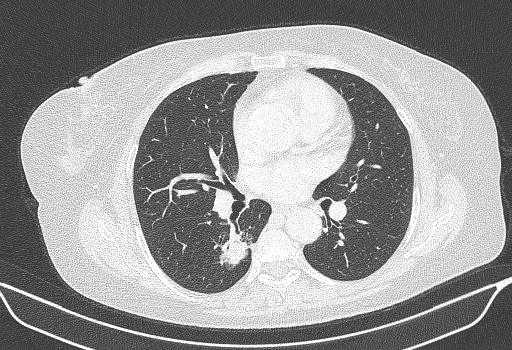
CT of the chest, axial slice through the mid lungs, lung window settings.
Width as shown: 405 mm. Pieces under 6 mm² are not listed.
On this image: Solid mass in the mid right lung, posteriorly, about 36 by 28 mm in this plane.
IMPRESSION: Concerning for primary lung cancer.